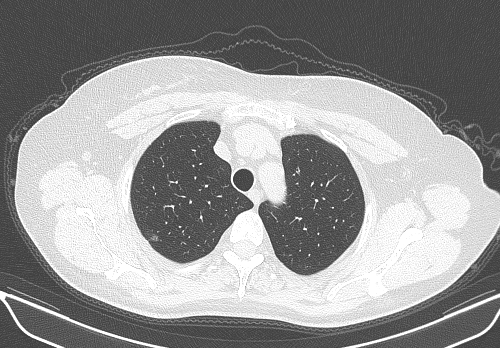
CT of the lungs, 6 axial slices from top to bottom, lung window.
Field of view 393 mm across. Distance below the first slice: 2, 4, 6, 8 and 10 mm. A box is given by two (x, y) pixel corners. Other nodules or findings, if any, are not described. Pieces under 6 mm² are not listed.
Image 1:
Nodule within the upper right lung, with aerated lung around it, posteriorly, about 10 x 10 mm in this plane. Location on the image: (149, 231)-(160, 242).
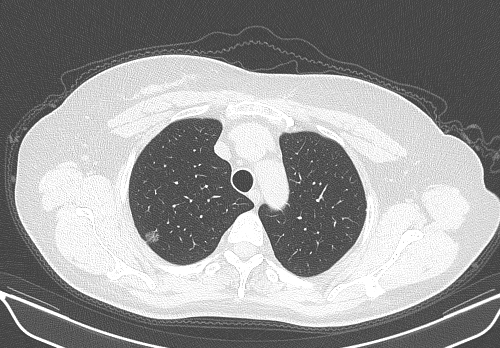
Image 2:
This slice shows a nodule in the upper right lung, toward the back, about 13 x 10 mm. Position: (145, 230)-(159, 243).
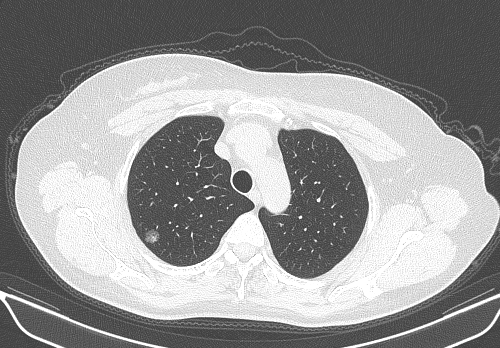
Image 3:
Nodule within the upper right lung, with aerated lung around it, toward the back, about 12 x 12 mm in this plane. It lies within (145, 230)-(159, 243).
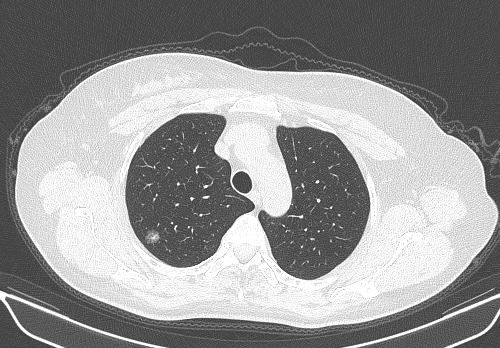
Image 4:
At this level it is about 1.4 x 1.3 cm. Position: (144, 229)-(160, 244).
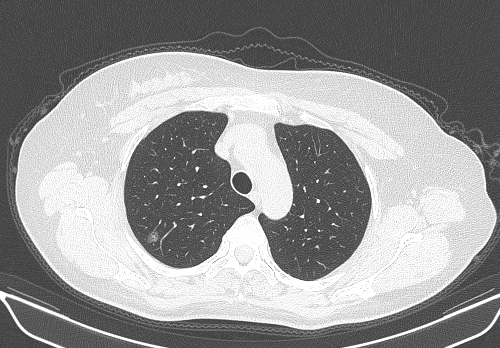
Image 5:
At this level it is about 1.3 x 1.2 cm. Position: (144, 230)-(159, 243).
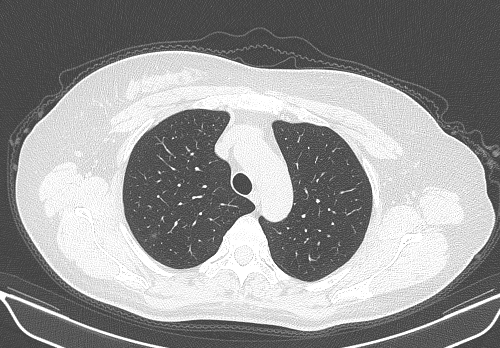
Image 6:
At this level it is about 11 by 6 mm. Position: (145, 232)-(157, 240).
Conclusion: Nodule measuring 14 by 13 mm on its widest slice and 14 mm from top to bottom, volume about 1.1 mL. Suspicious for primary lung cancer.